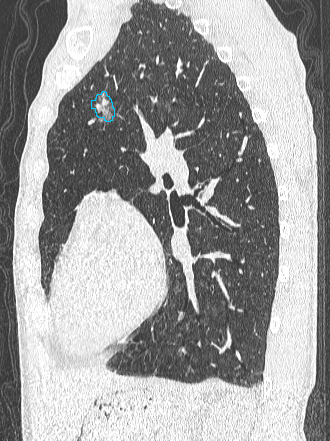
CT of the lungs, sagittal reconstruction of the left lung, lung window (level -600, width 1500 HU).
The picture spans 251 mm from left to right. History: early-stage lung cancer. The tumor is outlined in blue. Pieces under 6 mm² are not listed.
{"findings": "A nodule is seen within the upper left lung, with aerated lung around it, toward the front; it measures about 2.2 x 1.6 cm here.", "impression": "This is the known early-stage lung cancer."}